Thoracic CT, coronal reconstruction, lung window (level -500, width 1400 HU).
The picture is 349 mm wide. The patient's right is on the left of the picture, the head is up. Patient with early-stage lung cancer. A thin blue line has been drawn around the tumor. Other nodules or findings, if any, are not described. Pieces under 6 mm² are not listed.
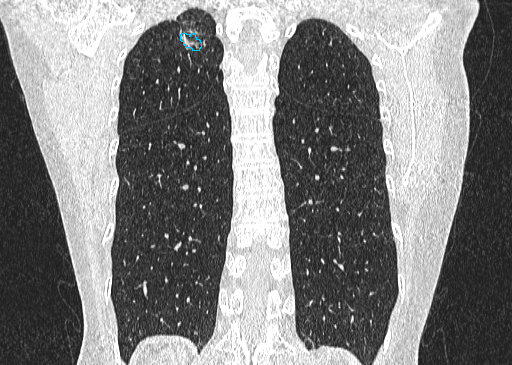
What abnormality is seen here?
There is a nodule within the upper right lung, with aerated lung around it, measuring about 16 x 10 mm on this plane. This plane passes near the tumor's edge.